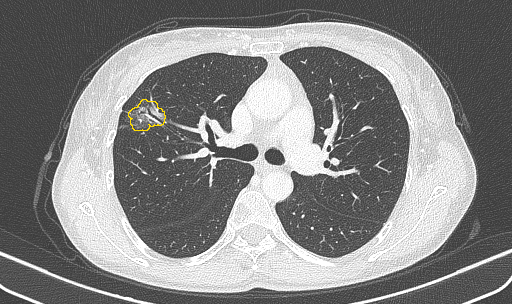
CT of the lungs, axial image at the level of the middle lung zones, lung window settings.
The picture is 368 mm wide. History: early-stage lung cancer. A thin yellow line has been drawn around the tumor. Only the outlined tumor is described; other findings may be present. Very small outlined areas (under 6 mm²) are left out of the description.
Findings: There is a nodule within the mid right lung, with aerated lung around it, measuring about 26 x 22 mm on this slice.
Impression: This is the known early-stage lung cancer.